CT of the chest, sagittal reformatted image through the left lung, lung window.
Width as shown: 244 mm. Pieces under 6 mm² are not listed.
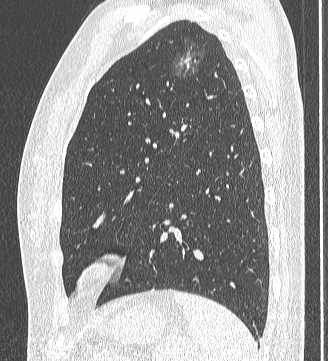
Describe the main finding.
There is a nodule within the upper left lung, with aerated lung around it, measuring about 3.3 x 2.9 cm on this plane. Concerning for primary lung cancer.